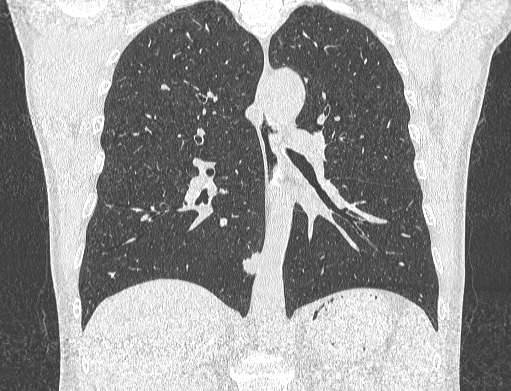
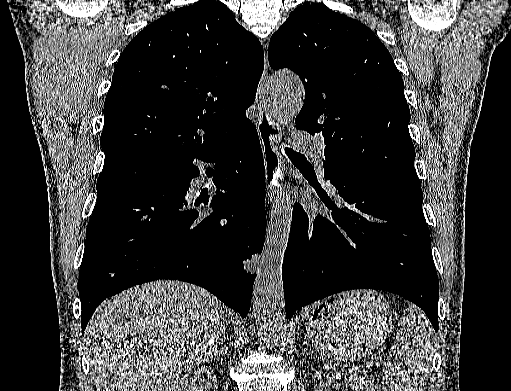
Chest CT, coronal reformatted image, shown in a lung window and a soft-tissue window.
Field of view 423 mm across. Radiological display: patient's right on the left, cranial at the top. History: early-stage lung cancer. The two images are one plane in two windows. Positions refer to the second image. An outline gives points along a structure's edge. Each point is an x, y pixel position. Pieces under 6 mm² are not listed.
Findings: A solid nodule is seen in the chest; it measures about 23 x 17 mm here. Its outline runs through 255,250 260,252 261,256 260,261 262,262 262,265 258,267 258,269 255,273 252,274 251,276 249,276 243,269 243,262 246,261 250,257 252,252.
IMPRESSION: In keeping with the known early-stage lung cancer.